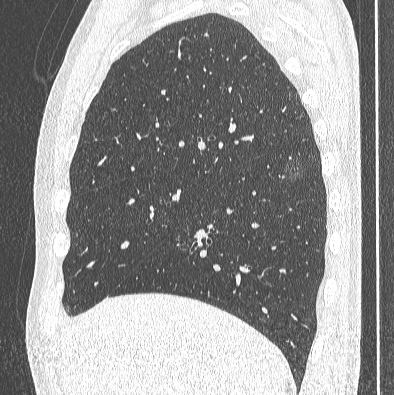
CT of the chest, sagittal reformatted image of the right lung, lung window (level -650, width 1500 HU).
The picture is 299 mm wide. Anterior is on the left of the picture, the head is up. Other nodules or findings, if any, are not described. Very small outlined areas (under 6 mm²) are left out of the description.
On this image: Pure ground-glass nodule within the mid right lung, with aerated lung around it, posteriorly, about 19 x 16 mm in this plane.
Conclusion: Primary lung cancer should be considered.